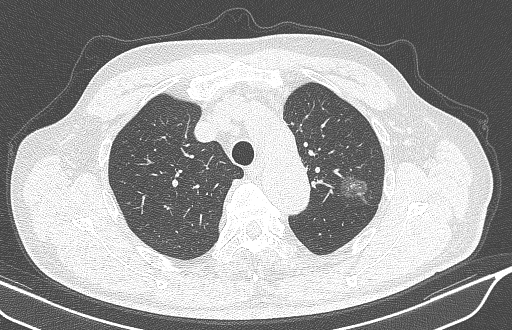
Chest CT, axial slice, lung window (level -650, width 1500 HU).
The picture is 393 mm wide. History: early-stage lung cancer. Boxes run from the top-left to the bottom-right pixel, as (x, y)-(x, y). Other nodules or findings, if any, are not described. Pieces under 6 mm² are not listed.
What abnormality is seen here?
There is a nodule in the upper left lung, surrounded by aerated lung, measuring about 23 by 18 mm on this slice. This is the known early-stage lung cancer.
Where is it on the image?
Its bounding box is (340, 176)-(367, 198).